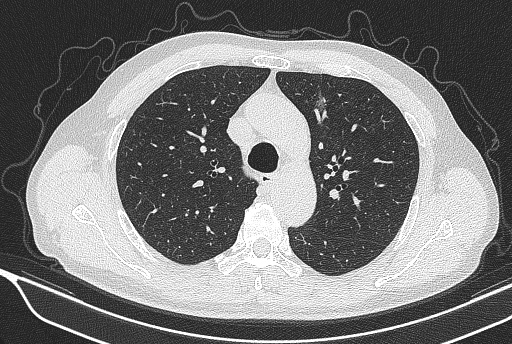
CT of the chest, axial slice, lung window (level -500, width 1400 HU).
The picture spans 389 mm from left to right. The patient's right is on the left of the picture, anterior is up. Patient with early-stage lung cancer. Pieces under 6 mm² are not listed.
Findings: Nodule in the upper left lung, surrounded by aerated lung, anteriorly, about 22 x 12 mm in this plane.
Impression: In keeping with the known early-stage lung cancer.